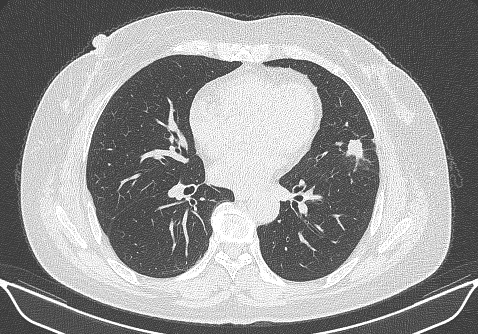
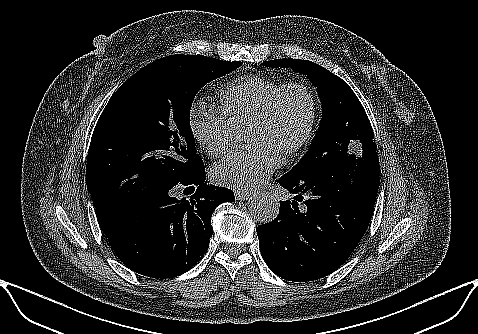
Chest CT, transverse slice, shown in a lung window and a soft-tissue window.
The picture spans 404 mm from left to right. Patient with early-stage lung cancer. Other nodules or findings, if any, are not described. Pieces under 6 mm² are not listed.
FINDINGS: There is a solid nodule within the mid left lung, with aerated lung around it, measuring about 20 x 18 mm on this slice.
Summary: This is the known early-stage lung cancer.